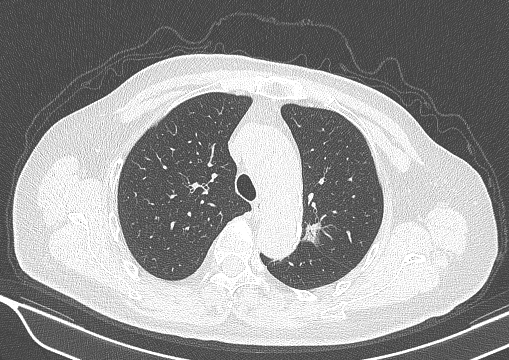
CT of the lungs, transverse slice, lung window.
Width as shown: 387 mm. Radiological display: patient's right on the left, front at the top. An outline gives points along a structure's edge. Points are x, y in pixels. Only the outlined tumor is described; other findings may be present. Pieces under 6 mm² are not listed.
- Findings: This slice shows a nodule within the upper left lung, posteriorly, about 18 x 17 mm.
- Position: Its edge follows 315,222 318,222 321,225 320,229 321,238 318,242 313,241 308,242 303,239 303,236 306,233 305,232 306,225 313,224.
- Impression: Concerning for primary lung cancer.